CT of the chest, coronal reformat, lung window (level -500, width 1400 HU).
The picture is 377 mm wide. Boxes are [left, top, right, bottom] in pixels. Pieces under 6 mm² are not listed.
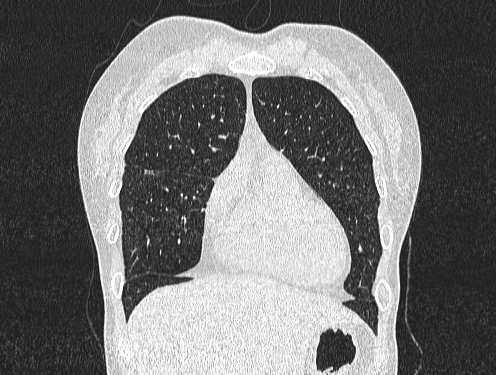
- Findings: A lesion is seen within the mid right lung, with aerated lung around it; it measures about 16 x 8 mm here. This plane passes near the tumor's edge.
- Position: Its bounding box is [141, 170, 161, 177].